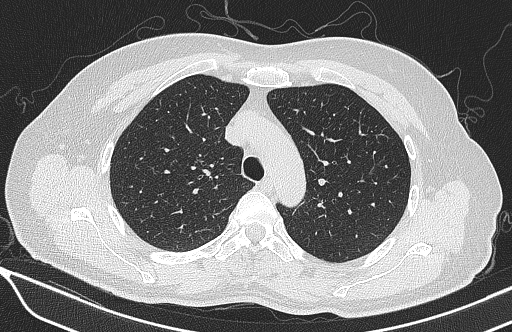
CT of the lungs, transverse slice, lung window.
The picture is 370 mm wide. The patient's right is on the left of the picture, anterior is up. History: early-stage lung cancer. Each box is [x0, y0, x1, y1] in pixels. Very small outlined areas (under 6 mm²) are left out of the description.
{"findings": "Nodule in the upper left lung, surrounded by aerated lung, about 13 x 6 mm in this plane. The tumor is larger on the slices below.", "position": "Its bounding box is [370, 159, 378, 175]."}